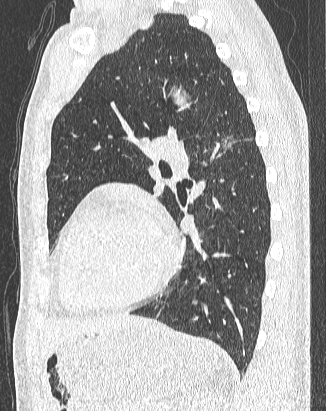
Chest CT, sagittal reformatted image through the left lung, lung window settings.
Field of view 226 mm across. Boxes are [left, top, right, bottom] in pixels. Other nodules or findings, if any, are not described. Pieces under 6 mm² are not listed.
{"findings": "This plane shows a nodule within the mid left lung, with aerated lung around it, posteriorly, about 20 x 12 mm.", "position": "[212, 137, 236, 156].", "impression": "Concerning for primary lung cancer."}